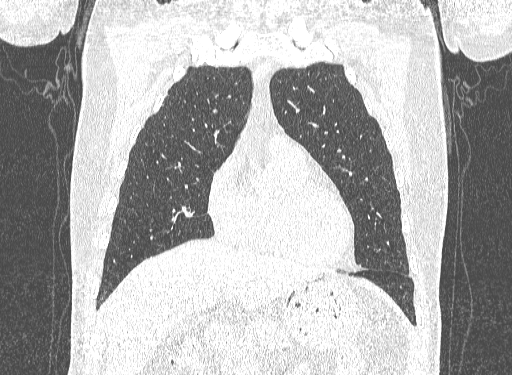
Chest CT, coronal reformat, lung window (level -700, width 1500 HU).
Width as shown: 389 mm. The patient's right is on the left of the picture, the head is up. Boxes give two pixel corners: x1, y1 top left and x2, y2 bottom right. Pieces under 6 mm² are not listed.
A nodule is seen within the right lung, with aerated lung around it; it measures about 16 by 12 mm here. Location on the image: x1=171 y1=208 x2=190 y2=221. Concerning for primary lung cancer.